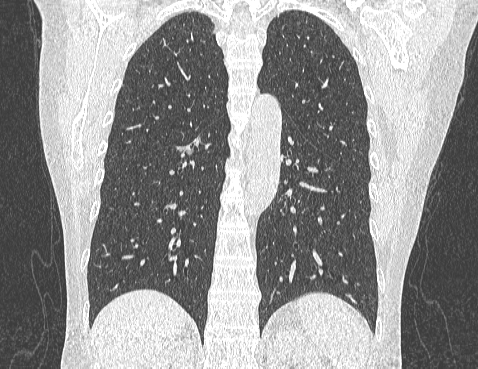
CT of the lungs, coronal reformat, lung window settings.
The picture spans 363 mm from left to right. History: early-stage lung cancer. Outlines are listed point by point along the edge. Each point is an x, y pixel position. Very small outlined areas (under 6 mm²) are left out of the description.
Description: There is a nodule within the mid right lung, measuring about 21 x 12 mm on this plane. Its outline runs through (195, 138) (196, 140) (201, 140) (201, 145) (195, 146) (192, 153) (178, 153) (177, 147) (179, 143) (182, 143) (183, 145) (184, 143) (189, 143).
Summary: This is the known early-stage lung cancer.